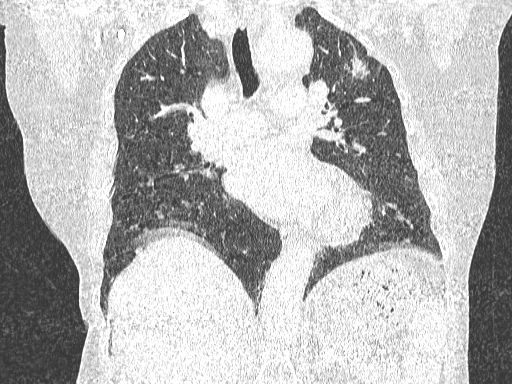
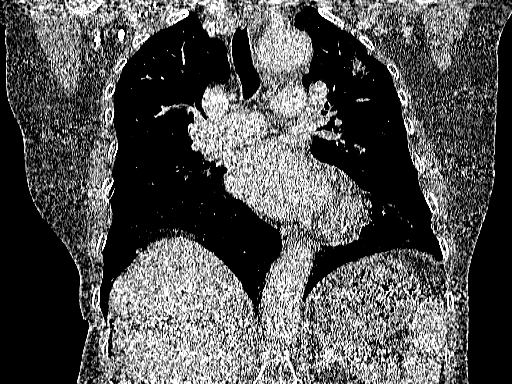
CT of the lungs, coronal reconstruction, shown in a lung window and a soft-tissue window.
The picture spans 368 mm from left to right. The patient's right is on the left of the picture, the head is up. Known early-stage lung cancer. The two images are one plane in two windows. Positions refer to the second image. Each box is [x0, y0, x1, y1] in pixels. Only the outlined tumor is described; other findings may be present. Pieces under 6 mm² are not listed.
There is a nodule in the upper left lung, surrounded by aerated lung, measuring about 16 by 12 mm on this plane. Location on the image: [347, 57, 364, 76]. In keeping with the known early-stage lung cancer.